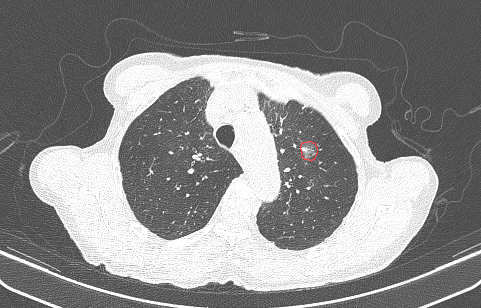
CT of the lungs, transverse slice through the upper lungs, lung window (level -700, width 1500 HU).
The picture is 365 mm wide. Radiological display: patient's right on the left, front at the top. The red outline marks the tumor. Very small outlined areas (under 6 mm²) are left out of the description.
There is a nodule in the upper left lung, surrounded by aerated lung, measuring about 14 by 13 mm on this slice. Primary lung cancer should be considered.